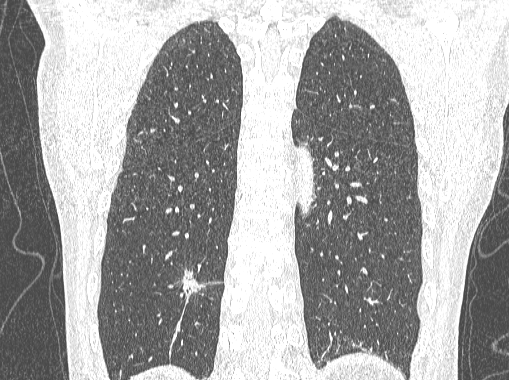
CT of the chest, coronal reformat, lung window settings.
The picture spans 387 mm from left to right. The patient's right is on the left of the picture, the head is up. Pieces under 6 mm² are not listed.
On this image: Nodule in the lower right lung, surrounded by aerated lung, about 20 by 18 mm in this plane.
Impression: Suspicious for primary lung cancer.